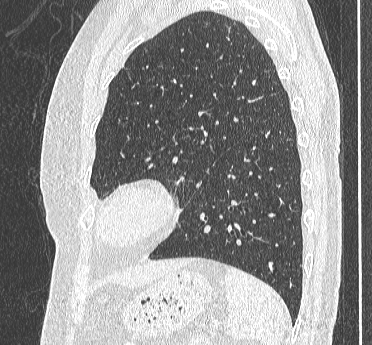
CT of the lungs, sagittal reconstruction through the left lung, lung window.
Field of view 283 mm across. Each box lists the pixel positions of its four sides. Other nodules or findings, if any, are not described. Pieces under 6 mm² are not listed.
FINDINGS: There is a nodule in the upper left lung, toward the front, measuring about 6 x 5 mm on this plane. This plane passes near the tumor's edge. Location on the image: left=125, top=64, right=130, bottom=71.